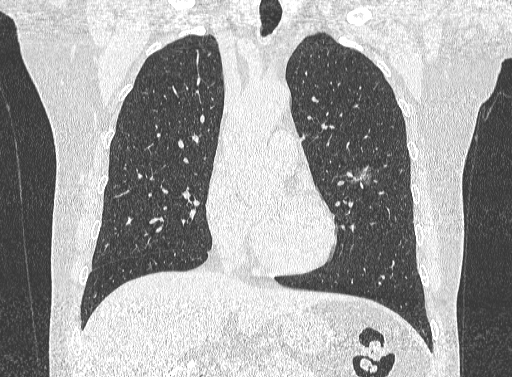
Chest CT, coronal reconstruction, lung window settings.
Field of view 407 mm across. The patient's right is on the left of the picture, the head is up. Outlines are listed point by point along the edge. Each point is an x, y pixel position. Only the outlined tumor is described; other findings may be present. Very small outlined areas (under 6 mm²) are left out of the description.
- Findings: This plane shows a nodule in the mid left lung, surrounded by aerated lung, about 2.3 x 2.0 cm.
- Position: 358,166 360,167 368,166 368,168 371,170 373,174 372,178 368,179 369,181 371,181 371,183 368,186 365,186 363,189 360,189 358,186 348,186 348,181 350,179 348,178 347,174 348,172 356,172.
- Impression: Suspicious for primary lung cancer.